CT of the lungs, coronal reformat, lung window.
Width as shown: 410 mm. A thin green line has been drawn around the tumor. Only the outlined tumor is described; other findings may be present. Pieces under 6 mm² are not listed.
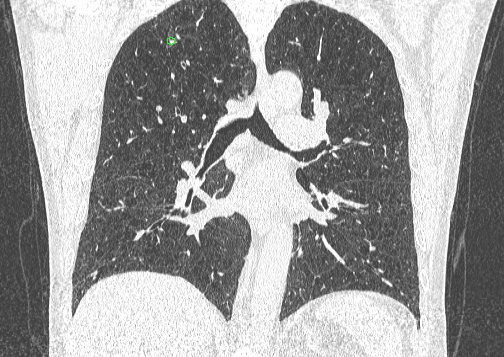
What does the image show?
This plane shows a nodule in the upper right lung, surrounded by aerated lung, about 6 by 5 mm. This plane passes near the tumor's edge.